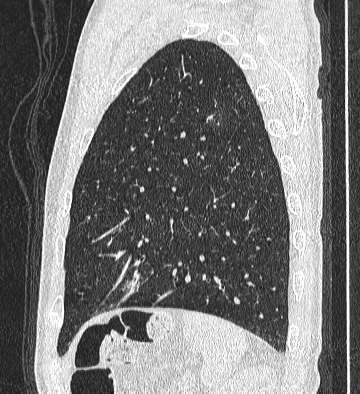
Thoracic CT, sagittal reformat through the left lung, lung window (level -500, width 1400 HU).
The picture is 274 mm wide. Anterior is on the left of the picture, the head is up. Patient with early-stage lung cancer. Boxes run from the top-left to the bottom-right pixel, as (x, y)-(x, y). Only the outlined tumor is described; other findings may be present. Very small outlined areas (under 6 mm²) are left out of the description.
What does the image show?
Lesion within the left lung, with aerated lung around it, about 24 by 14 mm in this plane. In keeping with the known early-stage lung cancer.
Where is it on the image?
Location on the image: (210, 100)-(225, 129).